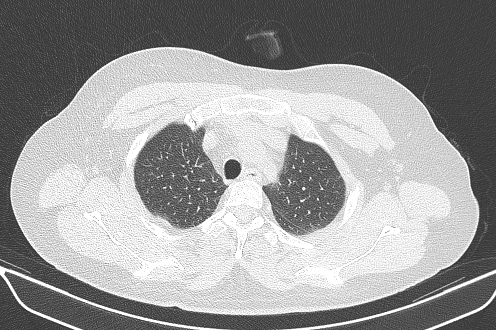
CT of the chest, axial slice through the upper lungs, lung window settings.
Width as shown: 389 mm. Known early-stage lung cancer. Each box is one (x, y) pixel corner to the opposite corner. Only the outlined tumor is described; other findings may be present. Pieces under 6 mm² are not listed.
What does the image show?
There is a nodule in the upper left lung, measuring about 7 by 6 mm on this slice. The tumor is larger on the slices below.
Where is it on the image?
It lies within (334, 173) to (341, 180).